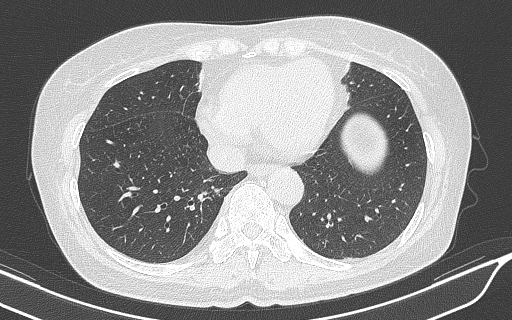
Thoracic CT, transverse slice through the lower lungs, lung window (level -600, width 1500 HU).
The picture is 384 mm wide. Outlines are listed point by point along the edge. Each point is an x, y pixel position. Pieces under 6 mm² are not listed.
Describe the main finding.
Nodule in the lower right lung, about 20 by 9 mm in this plane. Primary lung cancer should be considered.
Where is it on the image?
Its outline runs through 213,187 221,188 222,192 221,193 213,192 212,194 214,196 212,199 209,198 206,201 204,199 201,202 199,199 199,195 205,190 208,191.